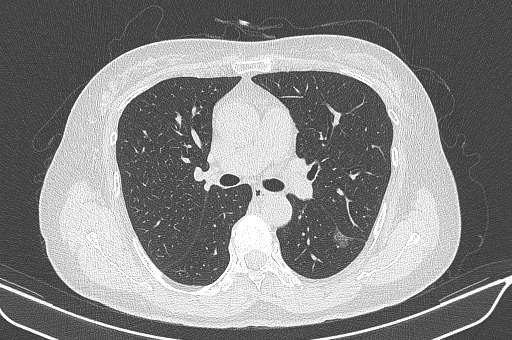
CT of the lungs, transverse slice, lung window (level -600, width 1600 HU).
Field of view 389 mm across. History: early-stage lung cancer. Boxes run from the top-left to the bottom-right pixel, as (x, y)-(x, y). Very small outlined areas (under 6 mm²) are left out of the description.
On this image: A nodule is seen within the mid left lung, with aerated lung around it, toward the back; it measures about 17 x 14 mm here. Its bounding box is (332, 227)-(351, 248).
IMPRESSION: This is the known early-stage lung cancer.